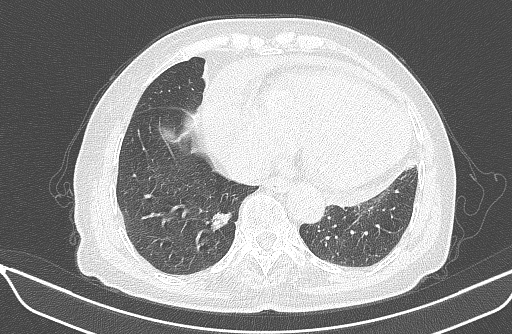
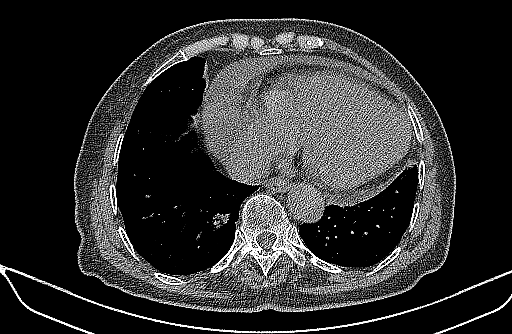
CT of the chest, axial slice, lung window, then mediastinal window.
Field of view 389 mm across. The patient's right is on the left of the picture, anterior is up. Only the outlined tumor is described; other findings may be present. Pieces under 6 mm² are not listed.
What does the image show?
This slice shows a solid nodule in the lower right lung, posteriorly, about 18 by 12 mm. Concerning for primary lung cancer.